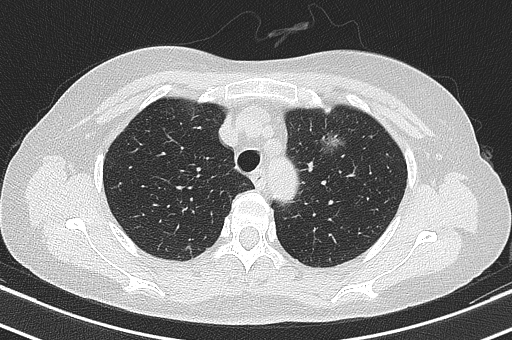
Thoracic CT, transverse slice through the upper lungs, lung window.
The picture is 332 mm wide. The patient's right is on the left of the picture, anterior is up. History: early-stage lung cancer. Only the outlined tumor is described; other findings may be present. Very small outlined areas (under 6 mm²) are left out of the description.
There is a nodule within the upper left lung, with aerated lung around it, anteriorly, measuring about 1.7 x 1.3 cm on this slice. In keeping with the known early-stage lung cancer.